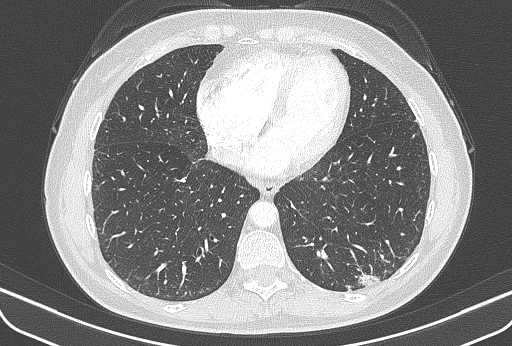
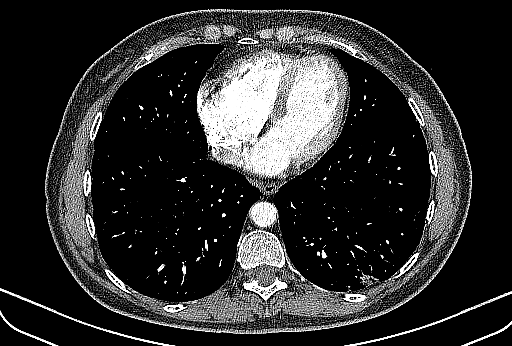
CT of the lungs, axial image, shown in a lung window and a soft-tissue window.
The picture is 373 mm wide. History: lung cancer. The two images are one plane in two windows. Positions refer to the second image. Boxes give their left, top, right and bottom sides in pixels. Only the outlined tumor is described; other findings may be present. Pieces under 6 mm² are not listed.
Two separate areas of tumor are outlined on this slice. The tumor lies within the lower left lung, posteriorly. Part 1 measures about 16 by 12 mm. Part 2 measures about 5 by 5 mm. This slice lies near the lower end of the tumor. Part 1. Position: left=357, top=270, right=371, bottom=290. Part 2. Position: left=377, top=253, right=383, bottom=259.